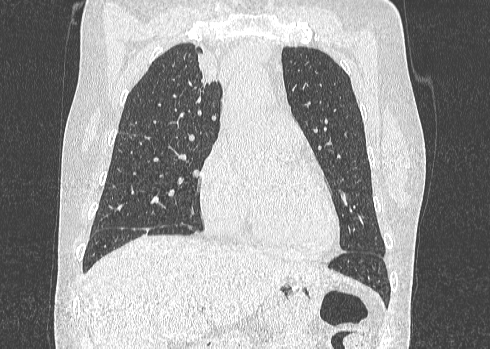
Chest CT, coronal reformatted image, lung window (level -600, width 1600 HU).
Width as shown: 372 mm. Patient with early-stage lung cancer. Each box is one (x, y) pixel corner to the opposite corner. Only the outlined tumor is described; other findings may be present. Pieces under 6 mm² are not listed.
- Findings: A solid nodule is seen within the upper right lung; it measures about 33 x 21 mm here.
- Position: It lies within (197, 46) to (218, 87).
- Impression: This is the known early-stage lung cancer.